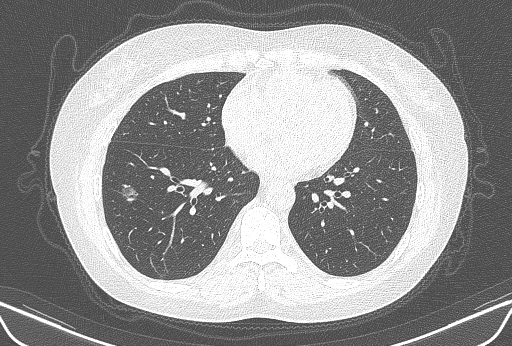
CT of the lungs, axial image through the lower lungs, lung window.
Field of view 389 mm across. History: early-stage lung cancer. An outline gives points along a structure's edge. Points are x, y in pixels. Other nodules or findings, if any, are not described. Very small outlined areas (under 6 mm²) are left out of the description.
On this image: A nodule is seen in the lower right lung, surrounded by aerated lung; it measures about 17 by 12 mm here. Outline: 126,187 132,188 137,192 140,197 140,199 137,202 130,203 126,198 121,195 122,193 121,190.
Summary: In keeping with the known early-stage lung cancer.